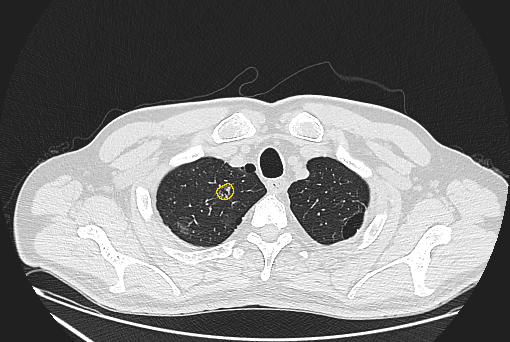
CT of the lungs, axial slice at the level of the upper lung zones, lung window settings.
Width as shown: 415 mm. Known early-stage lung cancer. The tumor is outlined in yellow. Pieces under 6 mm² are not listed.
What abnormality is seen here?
A nodule is seen in the upper right lung, surrounded by aerated lung; it measures about 14 by 12 mm here. In keeping with the known early-stage lung cancer.